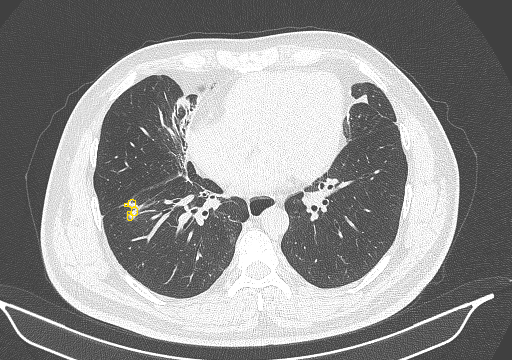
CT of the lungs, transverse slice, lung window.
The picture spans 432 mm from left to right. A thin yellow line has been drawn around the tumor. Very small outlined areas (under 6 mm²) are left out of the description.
Description: Three separate areas of tumor are outlined on this slice. The tumor lies within the lower right lung. Part 1 measures about 6 by 6 mm. Part 2 measures about 6 by 5 mm. Part 3 measures about 4 by 4 mm. This slice lies near the upper end of the tumor.